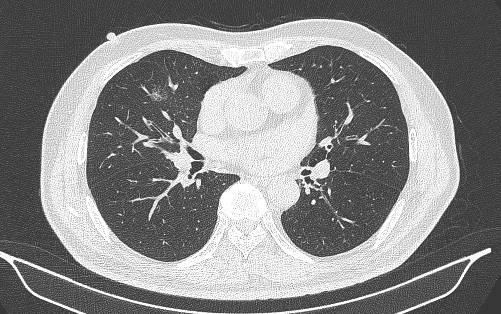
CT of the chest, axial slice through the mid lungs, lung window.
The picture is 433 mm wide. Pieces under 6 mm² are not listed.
FINDINGS: Pure ground-glass nodule in the mid right lung, surrounded by aerated lung, anteriorly, about 1.6 x 1.4 cm in this plane.
Conclusion: Concerning for primary lung cancer.